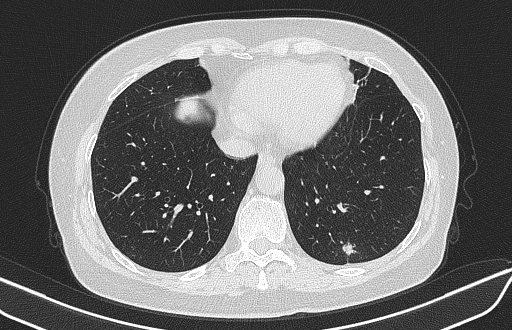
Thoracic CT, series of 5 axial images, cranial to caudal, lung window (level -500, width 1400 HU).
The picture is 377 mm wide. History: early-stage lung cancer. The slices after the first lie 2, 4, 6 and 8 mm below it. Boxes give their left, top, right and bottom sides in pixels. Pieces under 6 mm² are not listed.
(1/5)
Solid nodule within the lower left lung, with aerated lung around it, posteriorly, about 11 x 10 mm in this plane. Its bounding box is left=342, top=242, right=354, bottom=254.
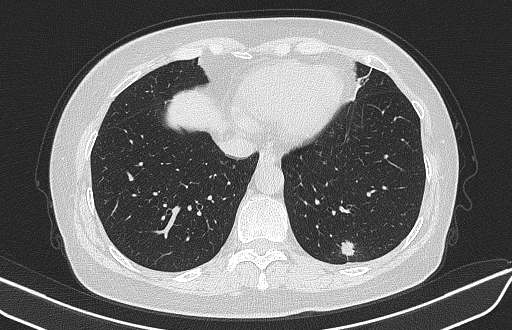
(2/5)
The solid nodule measures about 1.2 x 1.1 cm here. Location on the image: left=340, top=240, right=355, bottom=254.
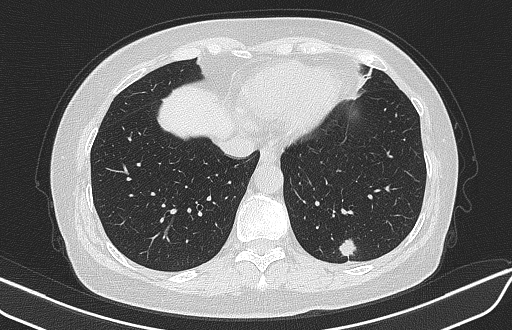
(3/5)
The solid nodule measures about 1.4 x 1.3 cm here. It lies within left=339, top=238, right=356, bottom=255.
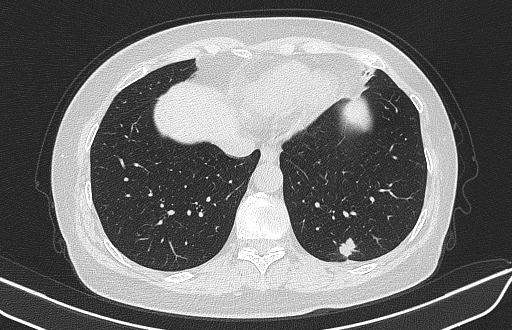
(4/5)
At this level it is about 15 by 12 mm.
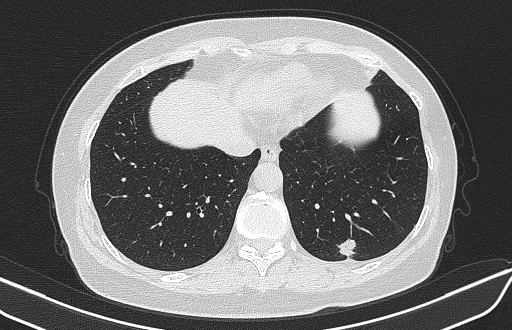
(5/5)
It measures about 1.3 x 1.2 cm on this slice. It lies within left=340, top=239, right=354, bottom=255.
Impression: Solid nodule measuring 15 x 12 mm on its widest slice and 15 mm from top to bottom, volume about 1.3 mL. In keeping with the known early-stage lung cancer.